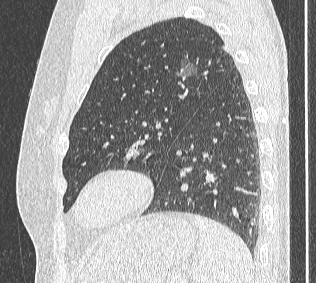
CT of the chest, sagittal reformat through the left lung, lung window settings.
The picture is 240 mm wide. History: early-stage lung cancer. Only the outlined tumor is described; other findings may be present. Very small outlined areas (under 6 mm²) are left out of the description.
Findings: Nodule in the upper left lung, surrounded by aerated lung, about 2.0 x 1.4 cm in this plane.
Impression: This is the known early-stage lung cancer.